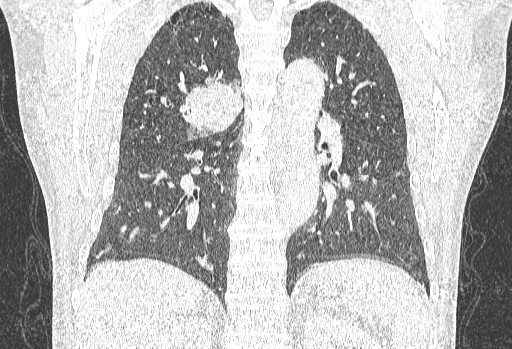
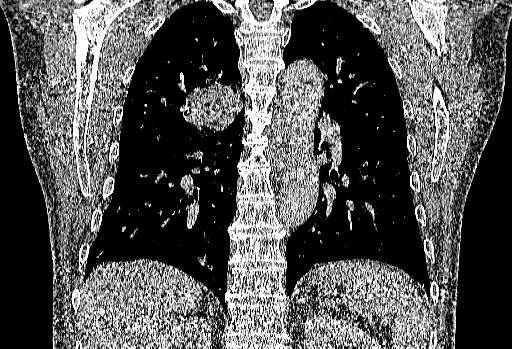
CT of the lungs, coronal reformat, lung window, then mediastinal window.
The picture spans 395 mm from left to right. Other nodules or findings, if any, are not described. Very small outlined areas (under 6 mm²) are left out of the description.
This plane shows a solid mass within the right lung, about 49 x 44 mm. It has a median CT number of about 35 HU. Primary lung cancer should be considered.